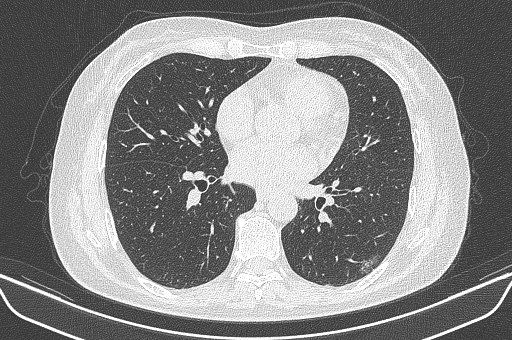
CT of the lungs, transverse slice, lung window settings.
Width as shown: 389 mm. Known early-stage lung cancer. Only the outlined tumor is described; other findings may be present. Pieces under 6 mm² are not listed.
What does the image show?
A ground-glass nodule is seen within the mid left lung, posteriorly; it measures about 23 x 16 mm here. This is the known early-stage lung cancer.